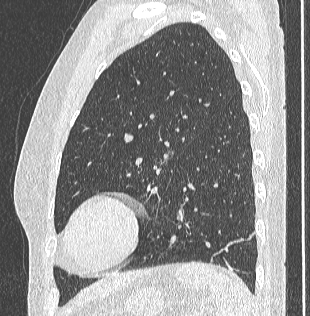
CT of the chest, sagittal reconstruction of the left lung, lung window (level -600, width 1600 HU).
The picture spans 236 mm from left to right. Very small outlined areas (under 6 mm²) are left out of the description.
Description: A nodule is seen within the mid left lung, with aerated lung around it; it measures about 16 by 9 mm here.
Impression: Suspicious for primary lung cancer.